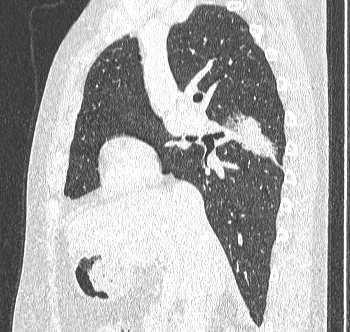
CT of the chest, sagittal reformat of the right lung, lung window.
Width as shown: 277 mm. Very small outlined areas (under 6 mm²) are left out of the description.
On this image: This plane shows a solid mass within the mid right lung, posteriorly, about 47 by 30 mm.
Summary: Suspicious for primary lung cancer.